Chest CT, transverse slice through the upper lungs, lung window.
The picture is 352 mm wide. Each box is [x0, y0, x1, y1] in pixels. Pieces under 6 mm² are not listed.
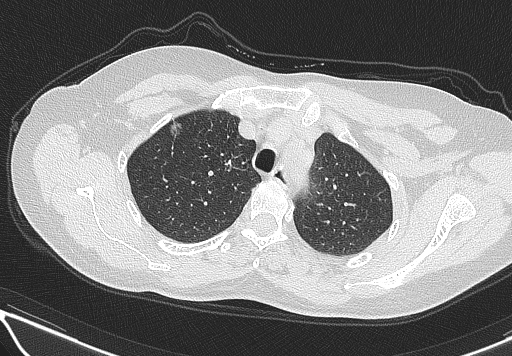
FINDINGS: There is a nodule within the upper right lung, with aerated lung around it, toward the front, measuring about 12 by 10 mm on this slice. Position: [169, 122, 183, 137].
IMPRESSION: Primary lung cancer should be considered.